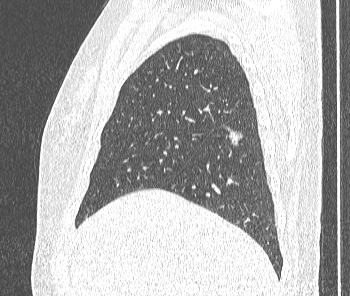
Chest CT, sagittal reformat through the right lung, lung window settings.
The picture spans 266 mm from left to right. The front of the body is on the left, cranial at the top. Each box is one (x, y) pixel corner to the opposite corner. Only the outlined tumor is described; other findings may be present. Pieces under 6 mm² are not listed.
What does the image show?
Nodule in the mid right lung, surrounded by aerated lung, posteriorly, about 16 by 13 mm in this plane. Concerning for primary lung cancer.
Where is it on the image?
Position: (228, 130) to (243, 148).